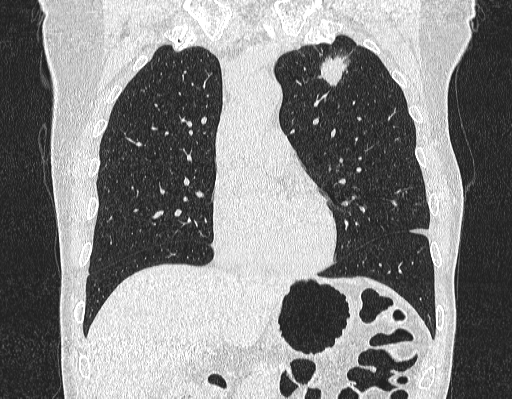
Chest CT, coronal reformatted image, lung window.
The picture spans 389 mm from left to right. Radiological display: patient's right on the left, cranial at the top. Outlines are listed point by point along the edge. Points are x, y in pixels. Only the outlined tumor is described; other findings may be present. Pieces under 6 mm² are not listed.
- Findings: Nodule in the upper left lung, surrounded by aerated lung, about 3.4 x 2.4 cm in this plane.
- Position: Its outline runs through 329,50 339,51 340,53 343,50 349,51 351,65 344,72 344,81 337,87 331,87 330,89 327,89 324,84 320,82 318,79 319,75 318,64 322,61 327,51.
- Impression: Concerning for primary lung cancer.